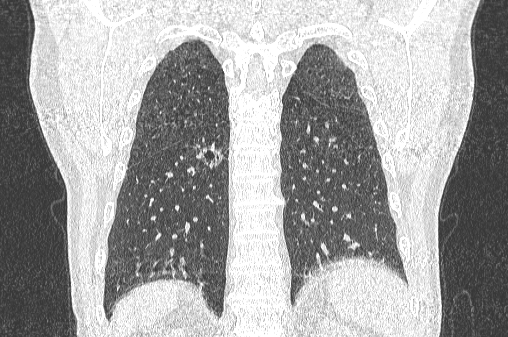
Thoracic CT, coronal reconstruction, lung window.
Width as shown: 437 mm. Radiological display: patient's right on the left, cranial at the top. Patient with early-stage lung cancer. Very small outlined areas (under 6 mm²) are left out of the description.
On this image: There is a nodule in the mid right lung, measuring about 2.5 x 2.3 cm on this plane.
Summary: This is the known early-stage lung cancer.